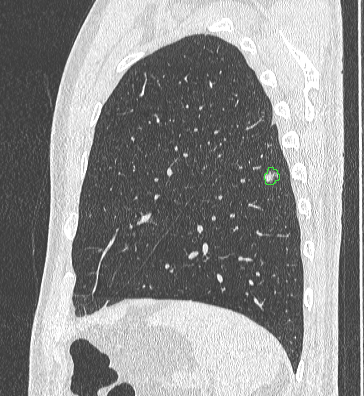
Thoracic CT, sagittal reconstruction through the left lung, lung window (level -600, width 1600 HU).
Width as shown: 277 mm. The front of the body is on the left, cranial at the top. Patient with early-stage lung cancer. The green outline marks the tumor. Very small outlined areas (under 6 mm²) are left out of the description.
- Findings: A nodule is seen within the mid left lung, with aerated lung around it, toward the back; it measures about 13 by 11 mm here.
- Impression: In keeping with the known early-stage lung cancer.